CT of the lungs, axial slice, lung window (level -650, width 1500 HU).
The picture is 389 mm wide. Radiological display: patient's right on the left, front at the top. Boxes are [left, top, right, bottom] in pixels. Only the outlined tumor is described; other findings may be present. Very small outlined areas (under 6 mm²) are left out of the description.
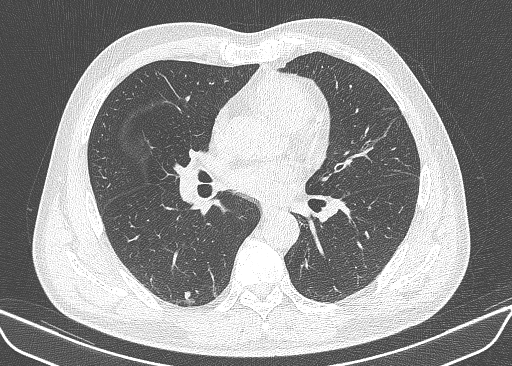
Nodule within the right lung, with aerated lung around it, about 9 x 6 mm in this plane. The tumor is larger on the slices below. Its bounding box is [146, 142, 155, 149].